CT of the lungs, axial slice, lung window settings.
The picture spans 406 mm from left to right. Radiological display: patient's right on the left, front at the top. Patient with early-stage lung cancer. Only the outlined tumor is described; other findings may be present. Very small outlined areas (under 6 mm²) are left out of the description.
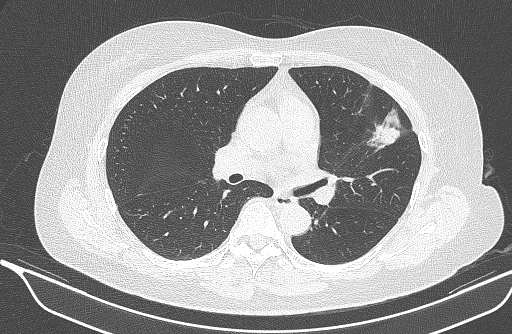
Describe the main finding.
Solid mass within the mid left lung, with aerated lung around it, about 32 x 23 mm in this plane. In keeping with the known early-stage lung cancer.